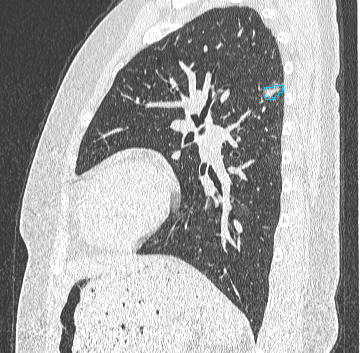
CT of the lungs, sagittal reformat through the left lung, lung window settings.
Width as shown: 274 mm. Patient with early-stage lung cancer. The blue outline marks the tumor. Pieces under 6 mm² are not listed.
A nodule is seen in the upper left lung, posteriorly; it measures about 15 x 10 mm here. In keeping with the known early-stage lung cancer.